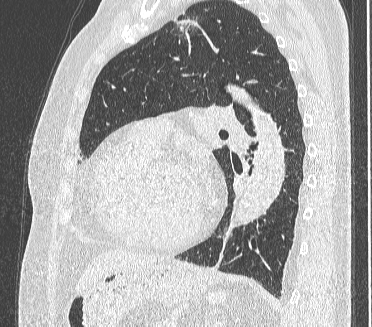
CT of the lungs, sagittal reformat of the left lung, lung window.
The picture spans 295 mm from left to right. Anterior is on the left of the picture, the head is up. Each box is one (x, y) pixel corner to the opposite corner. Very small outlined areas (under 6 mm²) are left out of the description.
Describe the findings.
This plane shows a lesion within the upper left lung, toward the front, about 2.8 x 2.4 cm. Primary lung cancer should be considered.
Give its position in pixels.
Its bounding box is (174, 10) to (200, 41).